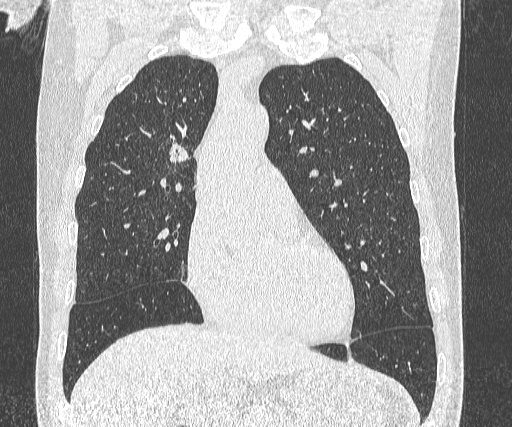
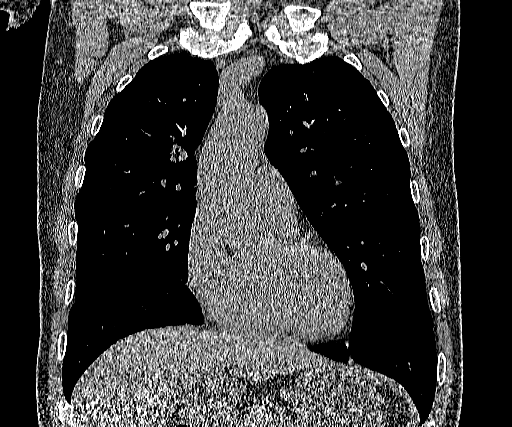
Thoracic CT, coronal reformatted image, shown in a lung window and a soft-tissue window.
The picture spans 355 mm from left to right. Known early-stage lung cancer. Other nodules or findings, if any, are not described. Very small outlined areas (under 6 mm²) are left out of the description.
- Findings: There is a lesion in the right lung, surrounded by aerated lung, measuring about 1.6 x 1.4 cm on this plane. This plane passes near the tumor's edge.